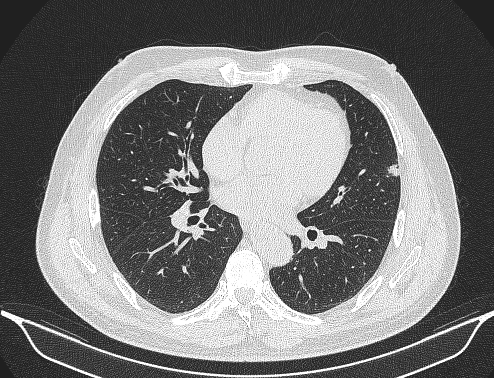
Chest CT, axial image through the mid lungs, lung window (level -500, width 1400 HU).
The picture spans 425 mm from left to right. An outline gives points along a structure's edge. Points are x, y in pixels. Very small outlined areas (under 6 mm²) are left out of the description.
- Findings: This slice shows a nodule within the mid left lung, about 16 x 12 mm. This slice lies near the upper end of the tumor.
- Position: Its edge follows 392,160 395,161 396,164 399,167 398,174 395,177 390,176 387,172 388,170 387,167 390,166 389,163.